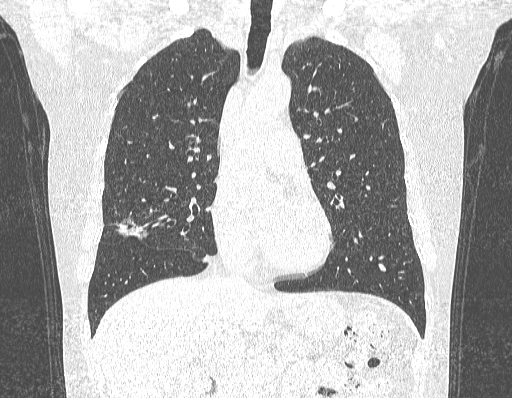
CT of the lungs, coronal reformat, lung window settings.
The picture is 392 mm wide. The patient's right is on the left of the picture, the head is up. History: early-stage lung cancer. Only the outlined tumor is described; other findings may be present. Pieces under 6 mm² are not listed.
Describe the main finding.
This plane shows a nodule in the lower right lung, surrounded by aerated lung, about 2.8 x 1.8 cm. This is the known early-stage lung cancer.